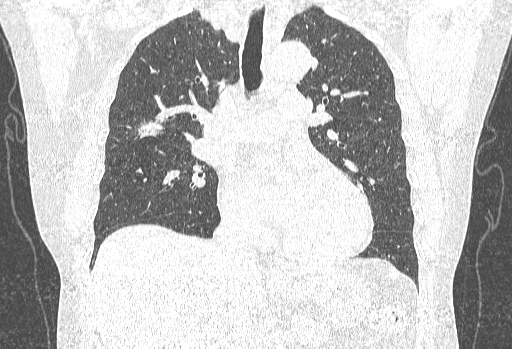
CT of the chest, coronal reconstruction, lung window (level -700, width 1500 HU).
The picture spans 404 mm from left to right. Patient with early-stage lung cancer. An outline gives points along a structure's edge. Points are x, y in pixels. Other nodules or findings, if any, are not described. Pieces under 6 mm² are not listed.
Description: There is a nodule in the mid right lung, surrounded by aerated lung, measuring about 27 by 20 mm on this plane. Its edge follows (144, 117) (149, 117) (150, 119) (152, 117) (154, 118) (162, 117) (161, 135) (150, 136) (149, 138) (138, 138) (136, 135) (134, 135) (133, 133) (134, 129) (136, 128) (138, 123) (143, 122).
Conclusion: In keeping with the known early-stage lung cancer.